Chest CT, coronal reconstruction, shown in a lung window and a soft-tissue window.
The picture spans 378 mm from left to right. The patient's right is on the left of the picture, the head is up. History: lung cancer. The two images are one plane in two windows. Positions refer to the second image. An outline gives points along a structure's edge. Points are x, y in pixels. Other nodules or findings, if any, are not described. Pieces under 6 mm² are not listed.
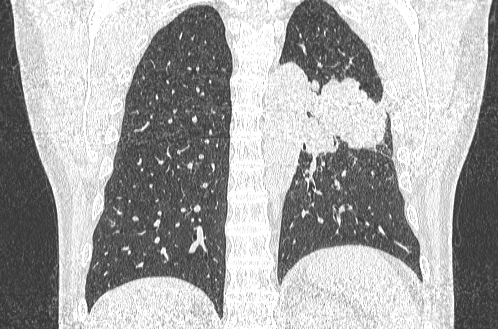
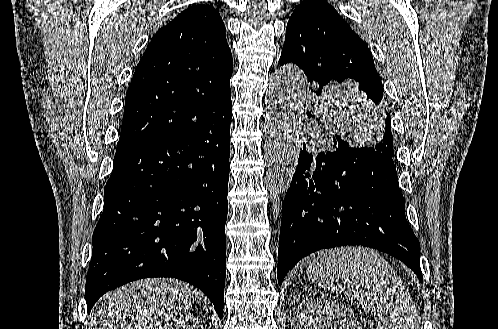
Description: There is a solid mass in the mid left lung, measuring about 69 by 59 mm on this plane. It has a median density of about 30 HU. Its outline runs through 343,80 363,88 365,98 374,105 387,105 389,114 382,128 384,139 371,146 346,144 333,128 333,149 325,154 318,142 308,140 309,130 317,126 315,118 307,115 306,104 311,88 329,88.
IMPRESSION: In keeping with the known lung cancer.